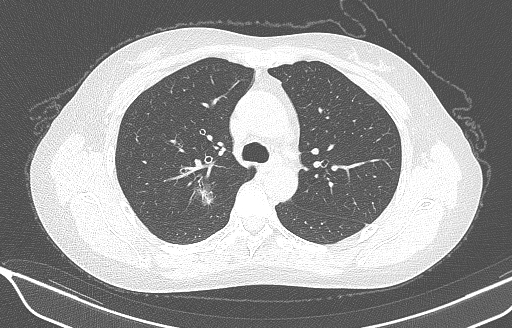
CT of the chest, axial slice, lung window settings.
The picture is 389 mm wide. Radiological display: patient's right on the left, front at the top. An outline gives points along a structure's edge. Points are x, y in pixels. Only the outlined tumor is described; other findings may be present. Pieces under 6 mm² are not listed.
On this image: A nodule is seen within the right lung, toward the back; it measures about 2.3 x 2.0 cm here. Its edge follows 201,178 204,179 206,182 208,181 211,182 215,191 214,193 216,196 215,199 216,201 211,206 207,205 205,206 202,204 200,200 193,199 191,197 191,194 193,192 191,190 191,186 193,184 196,184.
Summary: Primary lung cancer should be considered.